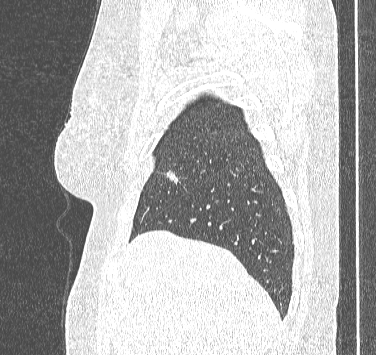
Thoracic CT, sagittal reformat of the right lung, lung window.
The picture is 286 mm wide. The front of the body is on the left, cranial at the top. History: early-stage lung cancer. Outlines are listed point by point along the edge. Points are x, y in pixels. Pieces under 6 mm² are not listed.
FINDINGS: This plane shows a nodule within the right lung, with aerated lung around it, about 13 by 9 mm. Outline: (169, 171) (170, 172) (174, 171) (178, 175) (180, 175) (177, 182) (172, 182) (170, 179) (165, 178) (165, 172).
Impression: This is the known early-stage lung cancer.